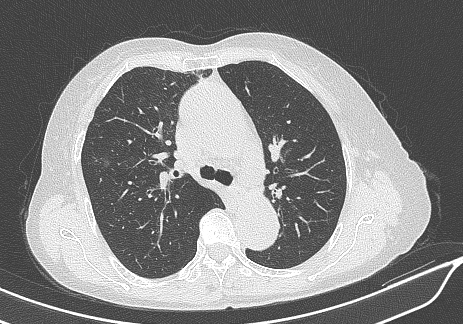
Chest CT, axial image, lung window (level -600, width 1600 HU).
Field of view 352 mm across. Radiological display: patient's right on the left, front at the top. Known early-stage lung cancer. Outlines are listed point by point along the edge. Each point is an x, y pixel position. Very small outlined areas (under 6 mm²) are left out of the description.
Findings: There is a nodule within the right lung, with aerated lung around it, measuring about 14 x 11 mm on this slice. Its edge follows 100,155 107,157 107,165 95,168 95,166 91,164 91,161 93,160 93,156.
Summary: In keeping with the known early-stage lung cancer.